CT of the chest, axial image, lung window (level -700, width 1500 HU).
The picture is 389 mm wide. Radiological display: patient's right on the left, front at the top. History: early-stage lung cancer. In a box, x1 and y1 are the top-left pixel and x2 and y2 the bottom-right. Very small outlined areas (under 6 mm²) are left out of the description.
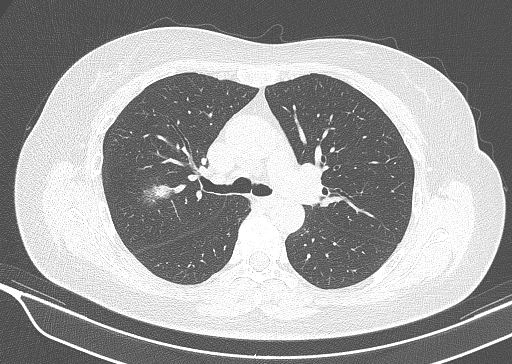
- Findings: A nodule is seen within the right lung, with aerated lung around it; it measures about 23 by 19 mm here.
- Position: It lies within x1=144 y1=183 x2=171 y2=204.
- Impression: In keeping with the known early-stage lung cancer.